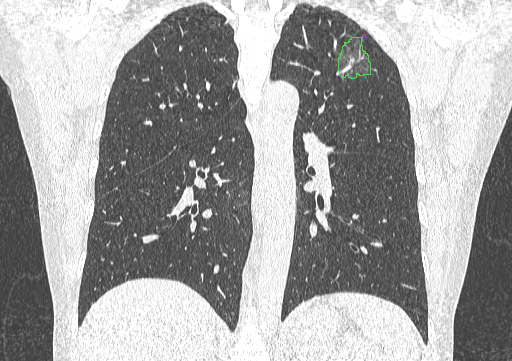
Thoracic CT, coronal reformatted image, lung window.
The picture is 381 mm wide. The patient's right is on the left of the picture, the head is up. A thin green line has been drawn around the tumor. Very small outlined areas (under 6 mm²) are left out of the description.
Description: A nodule is seen within the upper left lung, with aerated lung around it; it measures about 32 x 26 mm here.
IMPRESSION: Suspicious for primary lung cancer.